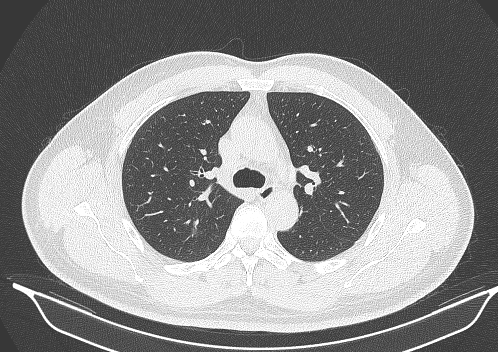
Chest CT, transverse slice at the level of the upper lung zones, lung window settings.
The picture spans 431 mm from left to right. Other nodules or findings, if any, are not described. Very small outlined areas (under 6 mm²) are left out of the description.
This slice shows a nodule in the upper right lung, surrounded by aerated lung, posteriorly, about 15 by 8 mm. The tumor is larger on the slices below.